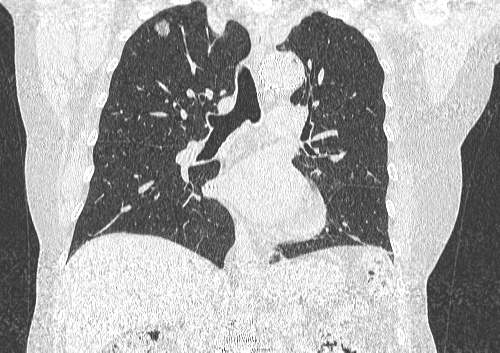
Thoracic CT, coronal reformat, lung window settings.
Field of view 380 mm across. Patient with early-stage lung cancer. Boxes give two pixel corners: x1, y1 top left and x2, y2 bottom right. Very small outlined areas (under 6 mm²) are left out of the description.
Findings: This plane shows a nodule in the upper right lung, surrounded by aerated lung, about 16 x 13 mm. Its bounding box is x1=155 y1=18 x2=169 y2=37.
Impression: In keeping with the known early-stage lung cancer.